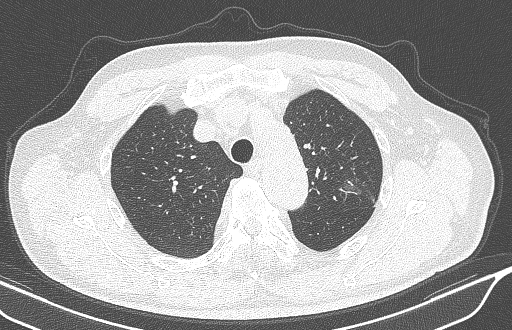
Chest CT, series of 4 axial images, cranial to caudal, lung window.
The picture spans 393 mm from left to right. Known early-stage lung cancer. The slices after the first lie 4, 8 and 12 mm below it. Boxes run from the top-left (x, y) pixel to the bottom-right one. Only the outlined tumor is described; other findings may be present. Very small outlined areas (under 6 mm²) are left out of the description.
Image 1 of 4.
Nodule within the upper left lung, with aerated lung around it, about 20 by 15 mm in this plane. Location on the image: (343, 178) to (365, 197).
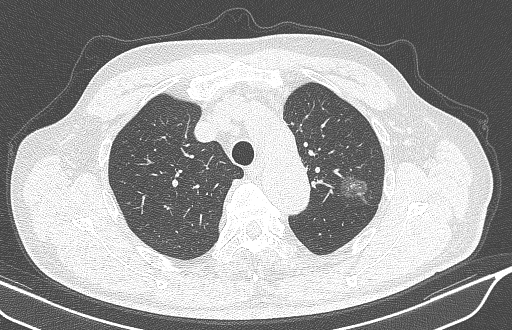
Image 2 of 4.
The nodule measures about 23 x 18 mm here. It lies within (340, 176) to (367, 198).
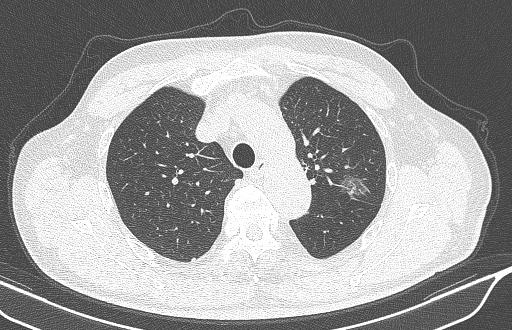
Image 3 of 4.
The nodule measures about 2.2 x 2.0 cm here. Location on the image: (340, 173) to (368, 198).
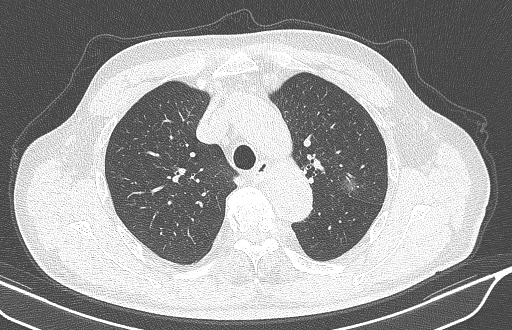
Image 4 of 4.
It measures about 17 by 13 mm on this slice. It lies within (342, 176) to (363, 193).
Summary: Nodule measuring 2.3 x 1.8 cm on its widest slice and 22 mm from top to bottom, volume about 3.7 mL. This is the known early-stage lung cancer.